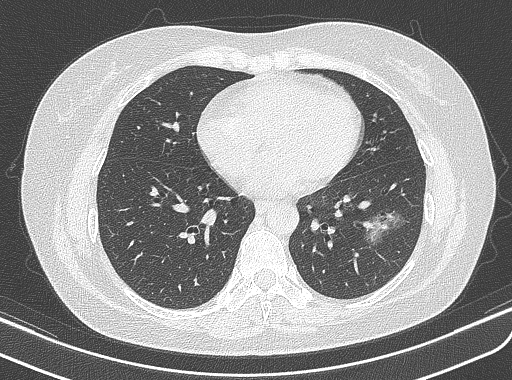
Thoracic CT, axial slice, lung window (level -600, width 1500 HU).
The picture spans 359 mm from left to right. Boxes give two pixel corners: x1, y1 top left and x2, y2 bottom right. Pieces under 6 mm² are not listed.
- Findings: There is a mass within the lower left lung, with aerated lung around it, measuring about 33 x 21 mm on this slice.
- Position: It lies within x1=364 y1=212 x2=405 y2=244.
- Impression: Concerning for primary lung cancer.